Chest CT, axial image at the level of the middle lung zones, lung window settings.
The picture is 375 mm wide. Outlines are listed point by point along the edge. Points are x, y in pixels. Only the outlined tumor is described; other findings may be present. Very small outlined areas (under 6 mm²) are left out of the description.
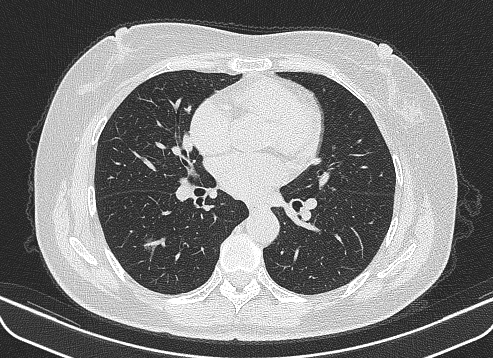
FINDINGS: This slice shows a nodule in the mid right lung, surrounded by aerated lung, toward the back, about 12 by 10 mm. Its outline runs through (148, 237) (152, 238) (154, 237) (154, 240) (157, 243) (155, 244) (155, 248) (153, 244) (146, 245) (145, 248) (144, 247) (144, 242) (146, 242) (149, 239).
Impression: Primary lung cancer should be considered.